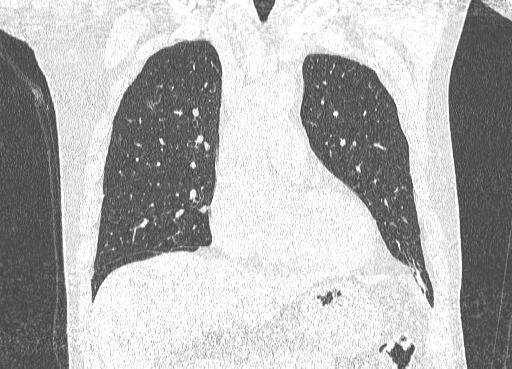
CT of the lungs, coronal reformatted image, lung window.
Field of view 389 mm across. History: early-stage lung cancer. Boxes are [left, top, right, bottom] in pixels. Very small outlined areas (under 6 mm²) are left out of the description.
FINDINGS: Ground-glass nodule in the right lung, surrounded by aerated lung, about 1.3 x 1.0 cm in this plane. Location on the image: [146, 97, 157, 112].
Summary: This is the known early-stage lung cancer.